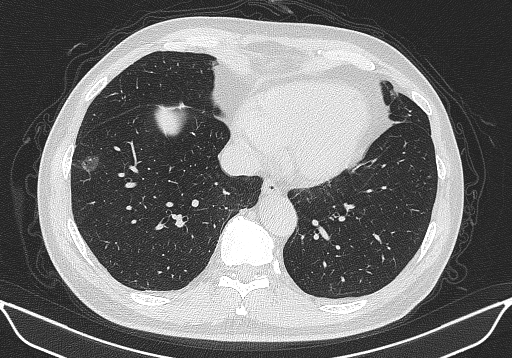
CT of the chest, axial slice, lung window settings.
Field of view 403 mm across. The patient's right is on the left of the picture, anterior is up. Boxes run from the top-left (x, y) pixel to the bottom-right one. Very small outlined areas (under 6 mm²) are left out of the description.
A nodule is seen within the lower right lung, with aerated lung around it; it measures about 1.5 x 1.4 cm here. Location on the image: (82, 155) to (98, 171). Primary lung cancer should be considered.